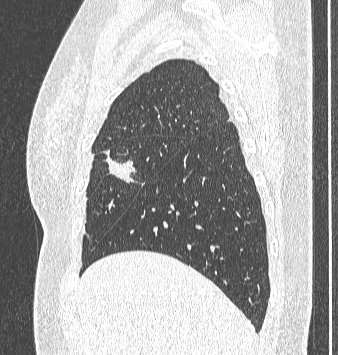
CT of the lungs, sagittal reformat through the right lung, lung window settings.
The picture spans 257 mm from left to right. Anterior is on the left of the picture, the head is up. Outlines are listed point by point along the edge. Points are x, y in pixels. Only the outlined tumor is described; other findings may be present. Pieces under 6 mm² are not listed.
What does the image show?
There is a solid nodule within the mid right lung, with aerated lung around it, toward the front, measuring about 22 x 21 mm on this plane. Primary lung cancer should be considered.
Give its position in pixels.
Its outline runs through 114,159 117,159 119,162 122,161 123,159 128,159 130,162 132,159 134,173 131,176 129,182 120,183 118,182 117,179 112,177 110,171 110,163.